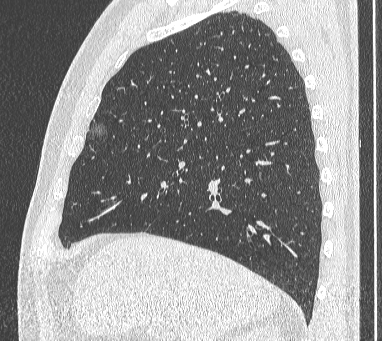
CT of the chest, sagittal reconstruction of the right lung, lung window.
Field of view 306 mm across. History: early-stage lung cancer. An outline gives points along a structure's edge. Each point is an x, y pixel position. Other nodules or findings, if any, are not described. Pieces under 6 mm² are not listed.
- Findings: A nodule is seen within the mid right lung, anteriorly; it measures about 16 x 14 mm here.
- Position: Its edge follows 95,121 102,122 102,124 106,127 107,135 100,136 90,134 91,127 94,125.
- Impression: In keeping with the known early-stage lung cancer.